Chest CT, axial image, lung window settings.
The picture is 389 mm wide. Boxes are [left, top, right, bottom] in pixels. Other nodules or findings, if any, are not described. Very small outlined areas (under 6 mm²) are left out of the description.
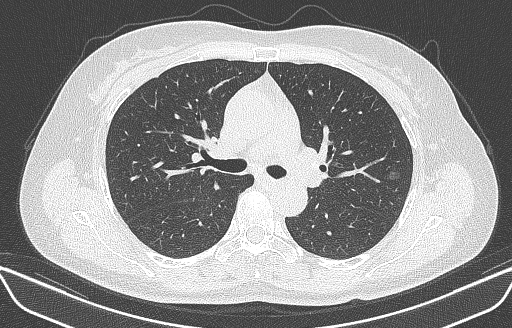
A nodule is seen in the right lung, surrounded by aerated lung, toward the back; it measures about 9 by 6 mm here. This slice lies near the lower end of the tumor. Location on the image: [199, 215, 207, 225].